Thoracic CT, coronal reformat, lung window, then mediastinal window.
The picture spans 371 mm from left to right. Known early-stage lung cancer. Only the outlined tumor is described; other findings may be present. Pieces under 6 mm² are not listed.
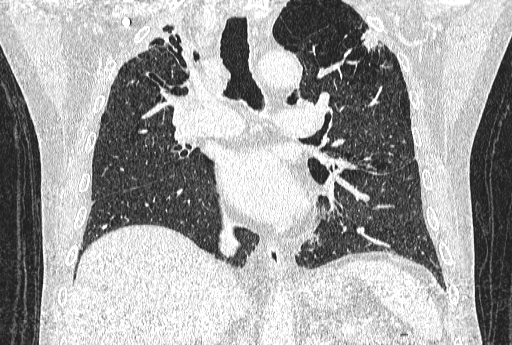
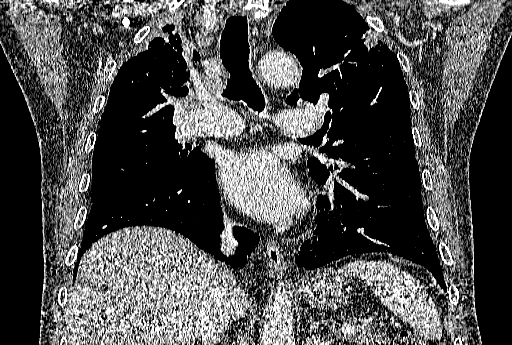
On this image: This plane shows a solid nodule within the upper left lung, about 19 by 14 mm. It has a median density of about 45 HU.
Conclusion: This is the known early-stage lung cancer.